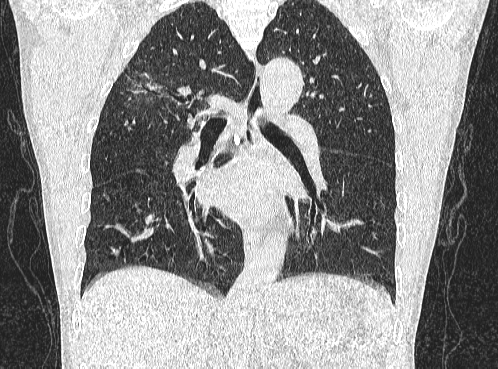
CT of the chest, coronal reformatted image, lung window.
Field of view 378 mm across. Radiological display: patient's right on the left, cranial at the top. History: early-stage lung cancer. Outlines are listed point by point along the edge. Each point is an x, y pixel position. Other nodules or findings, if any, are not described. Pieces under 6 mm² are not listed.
{"findings": "Lesion within the right lung, with aerated lung around it, about 18 x 10 mm in this plane.", "position": "Its outline runs through (144, 84) (147, 84) (148, 86) (150, 84) (154, 84) (157, 90) (156, 94) (155, 95) (150, 94) (148, 96) (145, 94) (135, 94) (134, 91) (136, 88) (138, 90) (139, 87) (143, 86).", "impression": "In keeping with the known early-stage lung cancer."}